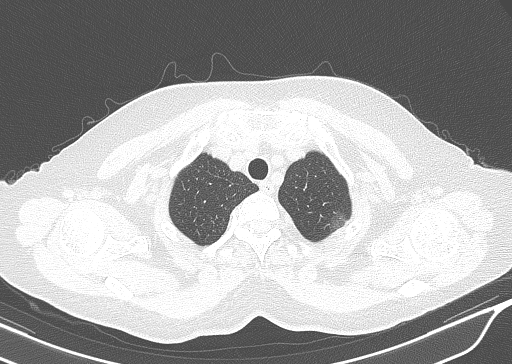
Chest CT, axial slice, lung window (level -700, width 1500 HU).
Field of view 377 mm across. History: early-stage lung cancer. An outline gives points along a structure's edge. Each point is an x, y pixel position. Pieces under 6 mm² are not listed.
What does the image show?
A ground-glass nodule is seen in the upper left lung; it measures about 17 x 15 mm here. This is the known early-stage lung cancer.
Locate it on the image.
Outline: 339,213 342,213 346,216 346,222 340,225 338,228 335,228 332,233 326,222 327,218 329,216 331,217 333,214.